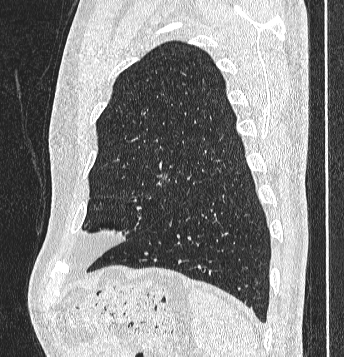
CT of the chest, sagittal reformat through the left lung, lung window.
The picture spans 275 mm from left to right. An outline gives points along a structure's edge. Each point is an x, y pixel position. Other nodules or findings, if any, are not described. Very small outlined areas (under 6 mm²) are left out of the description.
Findings: Nodule in the mid left lung, surrounded by aerated lung, about 13 x 11 mm in this plane. Outline: (159, 174) (166, 174) (166, 176) (168, 178) (168, 182) (162, 188) (161, 187) (160, 188) (158, 186) (156, 179) (157, 175).
Conclusion: Concerning for primary lung cancer.